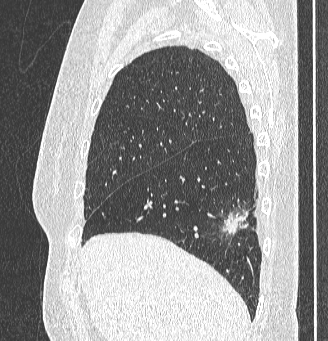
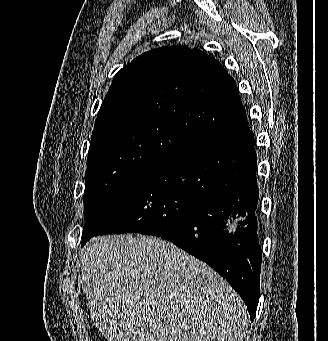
CT of the chest, sagittal reconstruction through the right lung, shown in a lung window and a soft-tissue window.
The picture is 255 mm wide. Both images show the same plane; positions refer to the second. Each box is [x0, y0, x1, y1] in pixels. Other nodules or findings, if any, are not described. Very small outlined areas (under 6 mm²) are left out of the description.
- Findings: This plane shows a nodule within the lower right lung, with aerated lung around it, toward the back, about 2.1 x 1.8 cm.
- Position: [222, 210, 245, 233].
- Impression: Suspicious for primary lung cancer.